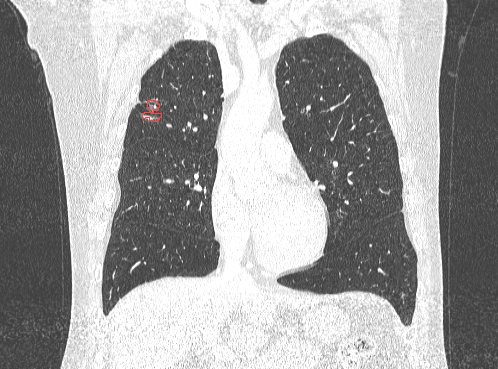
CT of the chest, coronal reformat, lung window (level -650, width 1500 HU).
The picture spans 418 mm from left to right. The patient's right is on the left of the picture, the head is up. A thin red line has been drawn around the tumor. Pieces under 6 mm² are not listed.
FINDINGS: This plane shows a lesion within the right lung, with aerated lung around it, about 18 by 16 mm. This plane passes near the tumor's edge.